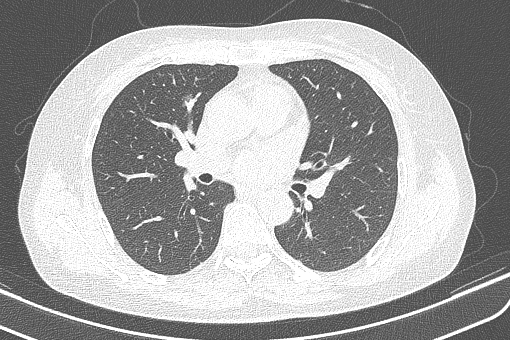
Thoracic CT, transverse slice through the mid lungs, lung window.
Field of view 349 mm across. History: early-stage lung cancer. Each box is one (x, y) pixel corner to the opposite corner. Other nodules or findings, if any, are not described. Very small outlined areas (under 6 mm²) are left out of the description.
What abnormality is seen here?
A nodule is seen within the mid right lung, with aerated lung around it, toward the front; it measures about 11 x 7 mm here. In keeping with the known early-stage lung cancer.
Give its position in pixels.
Its bounding box is (181, 95) to (192, 108).